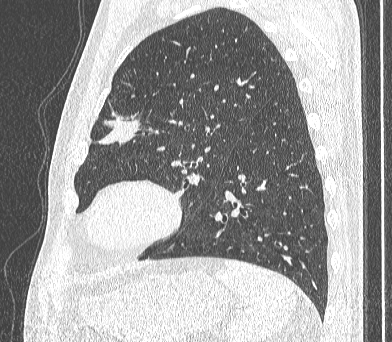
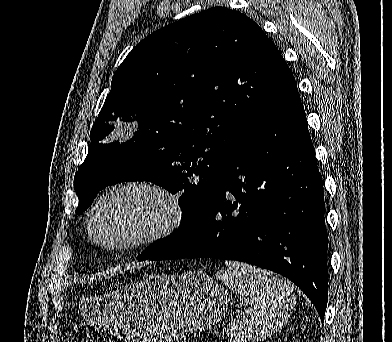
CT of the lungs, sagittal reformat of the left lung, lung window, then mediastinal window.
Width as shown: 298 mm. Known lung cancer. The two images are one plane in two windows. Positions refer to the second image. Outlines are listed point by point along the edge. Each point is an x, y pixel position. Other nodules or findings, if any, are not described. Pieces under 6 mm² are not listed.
{"findings": "This plane shows a solid nodule in the mid left lung, surrounded by aerated lung, toward the front, about 40 x 22 mm.", "position": "123,115 134,115 139,118 139,135 135,136 133,140 124,139 120,142 115,142 114,144 112,142 104,144 103,142 97,148 96,143 102,139 104,134 107,134 114,129 114,125 119,119 119,116.", "impression": "This is the known lung cancer."}